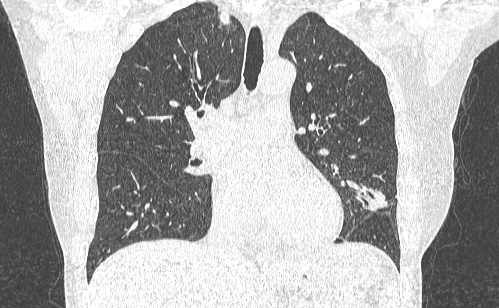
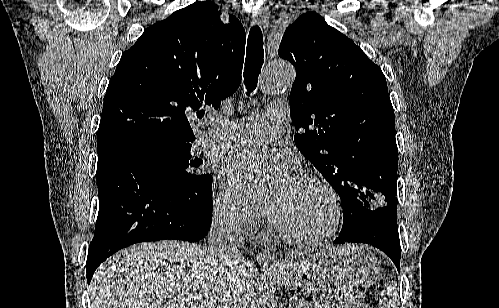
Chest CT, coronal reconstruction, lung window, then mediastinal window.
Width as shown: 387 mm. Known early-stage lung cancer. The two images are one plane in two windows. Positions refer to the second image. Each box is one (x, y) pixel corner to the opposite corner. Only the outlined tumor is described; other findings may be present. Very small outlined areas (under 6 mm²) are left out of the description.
Nodule within the lower left lung, with aerated lung around it, about 23 x 22 mm in this plane. It lies within (362, 190) to (388, 211). This is the known early-stage lung cancer.